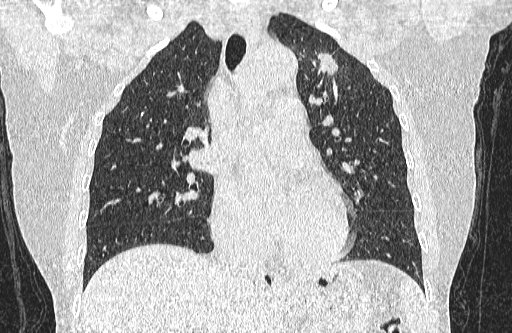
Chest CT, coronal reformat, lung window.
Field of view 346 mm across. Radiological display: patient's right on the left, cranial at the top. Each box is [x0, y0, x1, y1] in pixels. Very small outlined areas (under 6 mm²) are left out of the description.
Description: A solid nodule is seen within the upper left lung, with aerated lung around it; it measures about 19 by 14 mm here. Location on the image: [317, 52, 338, 76].
Conclusion: Concerning for primary lung cancer.